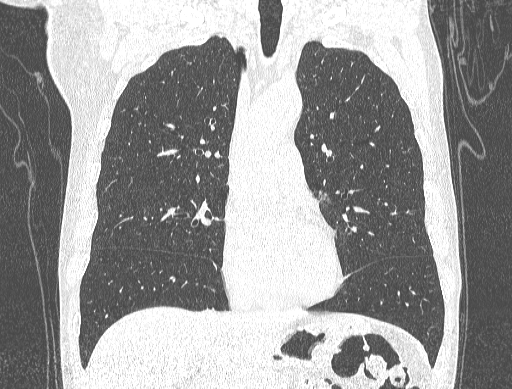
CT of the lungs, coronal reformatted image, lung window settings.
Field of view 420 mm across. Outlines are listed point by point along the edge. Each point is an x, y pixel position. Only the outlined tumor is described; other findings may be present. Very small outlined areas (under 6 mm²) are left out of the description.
A nodule is seen in the mid left lung, surrounded by aerated lung; it measures about 16 x 13 mm here. Outline: 321,188 328,190 331,203 323,205 319,203 318,190. Suspicious for primary lung cancer.